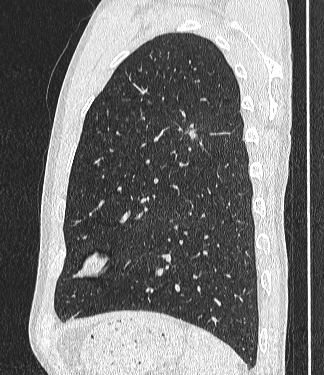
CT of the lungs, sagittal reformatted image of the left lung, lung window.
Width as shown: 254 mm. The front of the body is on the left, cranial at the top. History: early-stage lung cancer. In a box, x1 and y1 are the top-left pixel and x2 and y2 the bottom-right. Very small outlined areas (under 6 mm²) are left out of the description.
This plane shows a nodule within the left lung, with aerated lung around it, about 9 x 9 mm. This plane passes near the tumor's edge. It lies within x1=185 y1=128 x2=195 y2=137.